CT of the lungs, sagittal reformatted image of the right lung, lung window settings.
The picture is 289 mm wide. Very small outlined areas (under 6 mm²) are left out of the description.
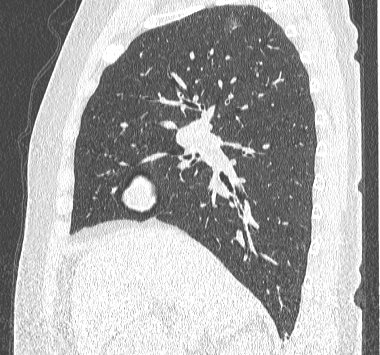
Findings: Nodule in the upper right lung, surrounded by aerated lung, about 16 by 11 mm in this plane.
Summary: Suspicious for primary lung cancer.